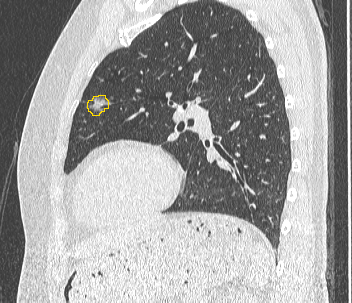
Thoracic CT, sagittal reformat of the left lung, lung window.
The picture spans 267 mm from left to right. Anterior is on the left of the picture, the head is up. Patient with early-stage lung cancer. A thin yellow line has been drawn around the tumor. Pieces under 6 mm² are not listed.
Nodule in the mid left lung, surrounded by aerated lung, anteriorly, about 17 by 15 mm in this plane. This is the known early-stage lung cancer.